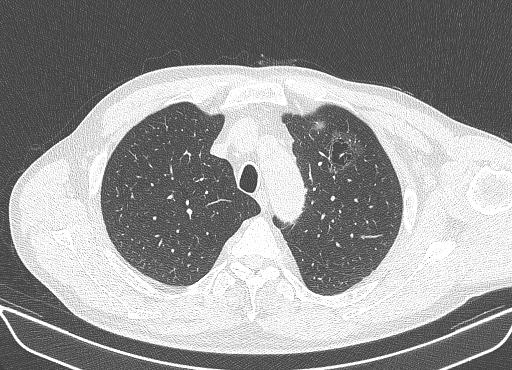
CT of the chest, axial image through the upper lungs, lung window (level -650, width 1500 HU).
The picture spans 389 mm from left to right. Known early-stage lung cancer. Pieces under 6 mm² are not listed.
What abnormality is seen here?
A mass is seen in the upper left lung, surrounded by aerated lung, anteriorly; it measures about 36 by 30 mm here. In keeping with the known early-stage lung cancer.